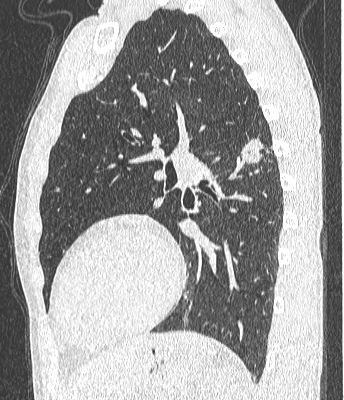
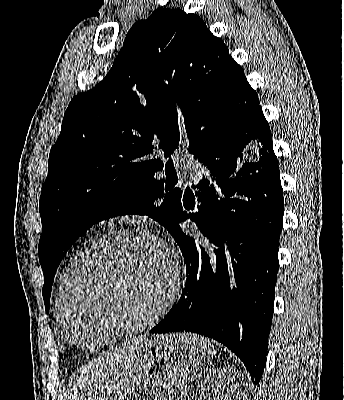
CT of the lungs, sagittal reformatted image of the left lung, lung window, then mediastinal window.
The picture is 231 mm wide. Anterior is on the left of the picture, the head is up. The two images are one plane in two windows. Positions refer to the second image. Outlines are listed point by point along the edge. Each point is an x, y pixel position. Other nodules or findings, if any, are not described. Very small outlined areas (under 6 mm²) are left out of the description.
{"findings": "Solid nodule in the mid left lung, surrounded by aerated lung, toward the back, about 2.4 x 1.7 cm in this plane.", "position": "Its outline runs through 254,138 257,138 263,143 263,160 255,161 254,163 252,161 250,163 249,161 245,166 238,166 237,161 241,154 241,147 244,146 249,140 253,140.", "impression": "Primary lung cancer should be considered."}